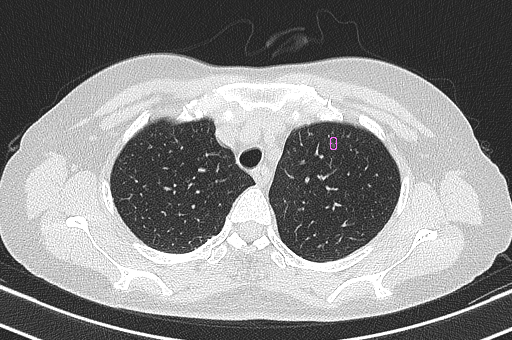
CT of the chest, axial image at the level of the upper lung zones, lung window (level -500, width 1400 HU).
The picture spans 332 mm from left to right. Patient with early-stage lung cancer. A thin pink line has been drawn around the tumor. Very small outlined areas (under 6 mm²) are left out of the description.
{"findings": "There is a nodule in the upper left lung, surrounded by aerated lung, toward the front, measuring about 7 x 4 mm on this slice. The tumor is larger on the slices below."}